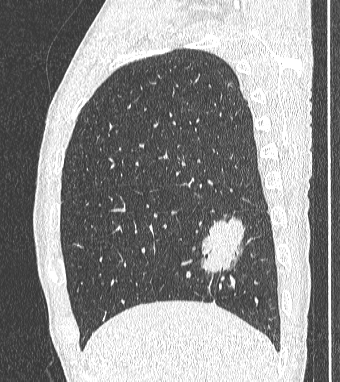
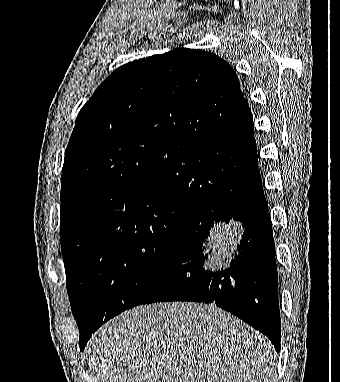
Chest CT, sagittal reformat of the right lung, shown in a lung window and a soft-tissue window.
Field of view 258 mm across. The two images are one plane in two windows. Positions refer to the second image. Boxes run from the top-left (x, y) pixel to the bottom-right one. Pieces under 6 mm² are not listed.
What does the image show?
Solid mass in the lower right lung, surrounded by aerated lung, posteriorly, about 49 by 32 mm in this plane. Concerning for primary lung cancer.
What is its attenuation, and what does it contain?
It has a median CT number of about 30 HU.
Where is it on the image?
Location on the image: (201, 217) to (243, 274).